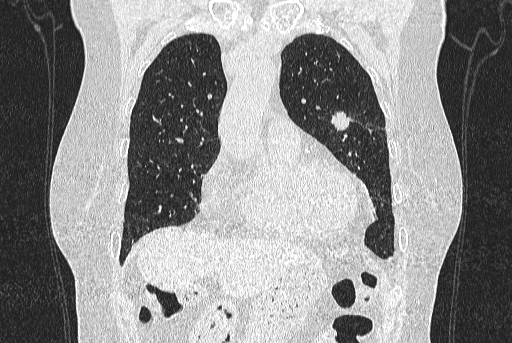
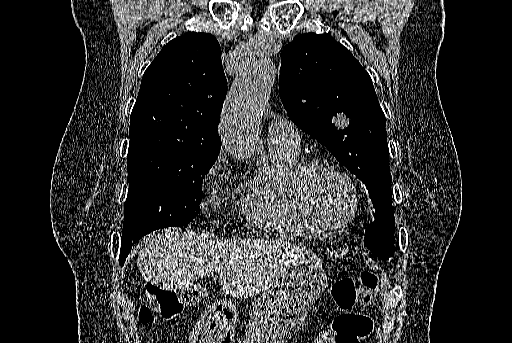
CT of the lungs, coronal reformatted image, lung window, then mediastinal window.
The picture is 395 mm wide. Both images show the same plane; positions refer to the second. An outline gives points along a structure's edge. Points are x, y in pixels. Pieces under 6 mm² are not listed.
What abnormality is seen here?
A solid nodule is seen in the mid left lung, surrounded by aerated lung; it measures about 1.8 x 1.5 cm here. Primary lung cancer should be considered.
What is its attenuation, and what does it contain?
It has a median density of about 10 HU.
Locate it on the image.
Its edge follows 338,110 341,110 344,114 349,117 349,125 347,129 344,131 336,131 335,127 332,125 331,122 332,115 335,114.